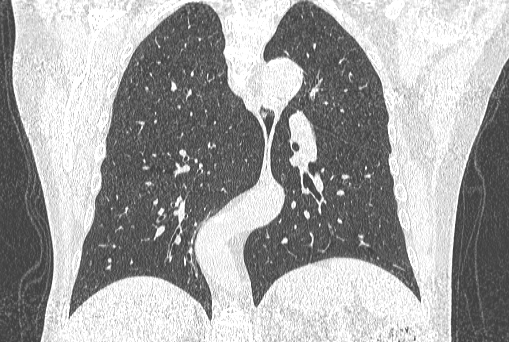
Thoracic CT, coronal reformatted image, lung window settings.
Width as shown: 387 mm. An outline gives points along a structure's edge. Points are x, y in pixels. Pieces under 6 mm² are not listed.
Findings: This plane shows a nodule within the upper left lung, with aerated lung around it, about 12 by 9 mm. This plane passes near the tumor's edge. Its edge follows 316,82 318,83 319,93 318,95 313,96 309,94 309,91 310,88 314,86.